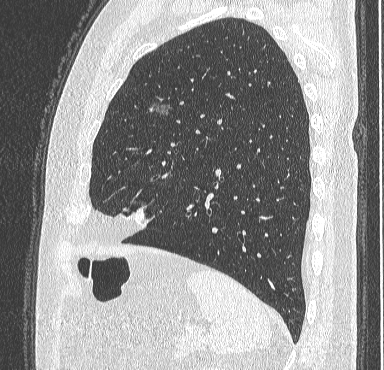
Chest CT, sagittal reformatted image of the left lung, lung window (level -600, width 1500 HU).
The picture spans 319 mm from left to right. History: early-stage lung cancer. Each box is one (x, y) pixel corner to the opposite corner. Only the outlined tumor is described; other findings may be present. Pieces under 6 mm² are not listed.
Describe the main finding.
There is a nodule in the left lung, surrounded by aerated lung, toward the front, measuring about 2.0 x 1.4 cm on this plane. In keeping with the known early-stage lung cancer.
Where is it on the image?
It lies within (150, 101) to (173, 117).